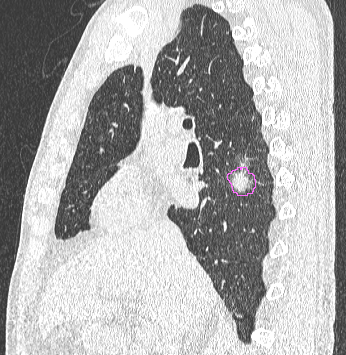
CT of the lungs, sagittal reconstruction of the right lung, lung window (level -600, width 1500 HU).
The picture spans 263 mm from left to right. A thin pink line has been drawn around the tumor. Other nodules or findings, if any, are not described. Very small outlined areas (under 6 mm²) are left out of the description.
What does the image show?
There is a nodule within the mid right lung, posteriorly, measuring about 22 x 20 mm on this plane. Suspicious for primary lung cancer.